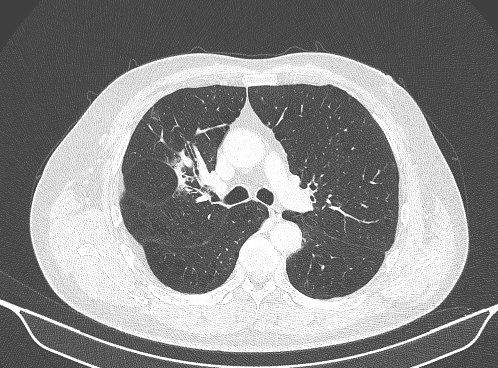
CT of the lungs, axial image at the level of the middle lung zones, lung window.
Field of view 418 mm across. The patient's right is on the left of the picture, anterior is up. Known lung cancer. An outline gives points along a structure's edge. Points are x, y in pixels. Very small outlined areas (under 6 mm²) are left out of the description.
Two separate areas of tumor are outlined on this slice. The tumor lies in the mid right lung, surrounded by aerated lung. Part 1 measures about 36 by 15 mm. Part 2 measures about 10 x 8 mm. This slice lies near the lower end of the tumor. Part 1. Outline: 172,154 179,155 182,162 188,168 188,179 190,183 190,191 183,195 179,195 177,192 178,190 177,189 177,181 175,179 175,172 176,171 171,170 172,169 171,164. Part 2. Its edge follows 164,154 165,162 163,160 157,160 155,158 160,158.